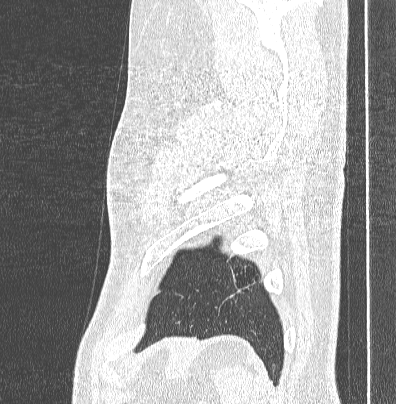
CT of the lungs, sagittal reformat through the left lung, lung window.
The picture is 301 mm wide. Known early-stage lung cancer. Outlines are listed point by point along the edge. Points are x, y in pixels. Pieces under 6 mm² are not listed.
Two separate areas of tumor are outlined on this plane. The tumor lies in the lower left lung. Part 1 measures about 2.6 x 2.5 cm. Part 2 measures about 6 x 5 mm. Part 1. Its outline runs through 233,263 239,263 240,265 242,263 253,263 256,267 256,270 254,271 254,281 255,282 256,280 257,283 256,286 252,286 250,283 248,290 244,293 241,293 239,290 232,289 232,282 228,270 232,268. Part 2. Outline: 234,293 236,293 237,295 235,299 233,299 231,296. This is the known early-stage lung cancer.